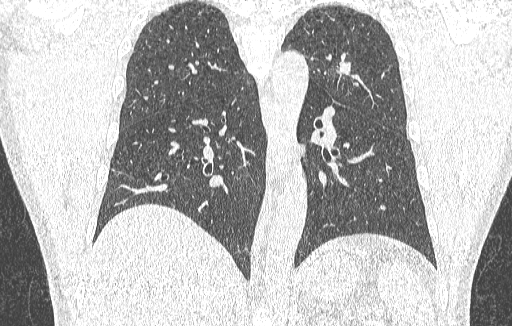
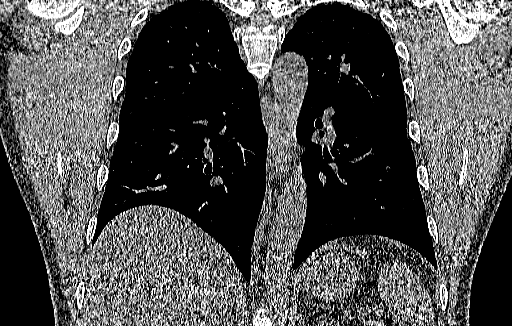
CT of the lungs, coronal reformatted image, lung window, then mediastinal window.
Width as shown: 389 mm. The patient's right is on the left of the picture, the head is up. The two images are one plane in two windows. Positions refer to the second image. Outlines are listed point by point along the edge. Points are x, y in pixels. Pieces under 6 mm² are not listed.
Description: There is a lesion within the upper left lung, with aerated lung around it, measuring about 13 by 13 mm on this plane. Its edge follows 339,62 350,62 349,73 347,74 345,73 344,75 340,75 338,73 336,65.
Conclusion: Primary lung cancer should be considered.